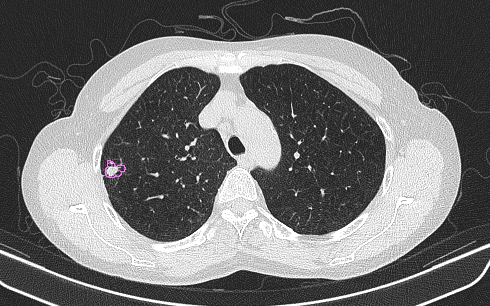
CT of the lungs, axial image at the level of the upper lung zones, lung window.
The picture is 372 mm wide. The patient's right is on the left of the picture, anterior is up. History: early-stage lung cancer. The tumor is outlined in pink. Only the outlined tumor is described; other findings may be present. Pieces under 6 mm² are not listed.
There is a solid nodule in the upper right lung, surrounded by aerated lung, measuring about 1.5 x 1.3 cm on this slice. In keeping with the known early-stage lung cancer.